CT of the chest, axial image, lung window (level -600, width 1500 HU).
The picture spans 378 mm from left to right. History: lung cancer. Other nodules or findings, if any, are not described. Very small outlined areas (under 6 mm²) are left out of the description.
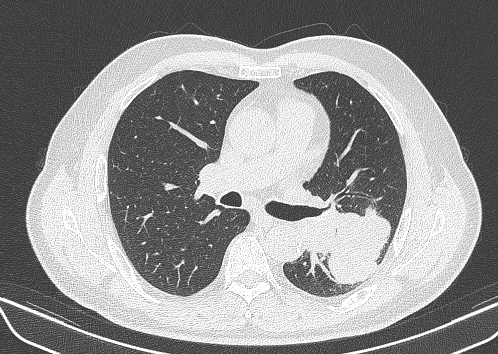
On this image: This slice shows a solid mass in the mid left lung, toward the back, about 68 by 62 mm.
Conclusion: This is the known lung cancer.